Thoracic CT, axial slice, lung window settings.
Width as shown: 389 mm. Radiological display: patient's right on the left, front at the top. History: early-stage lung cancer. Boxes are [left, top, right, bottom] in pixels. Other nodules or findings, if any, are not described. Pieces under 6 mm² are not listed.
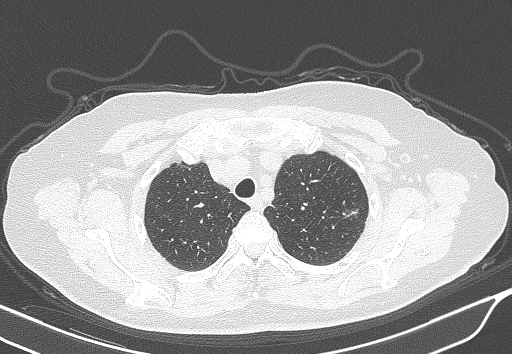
FINDINGS: Nodule within the upper left lung, with aerated lung around it, about 1.6 x 1.4 cm in this plane. It lies within [342, 207, 360, 224].
IMPRESSION: This is the known early-stage lung cancer.